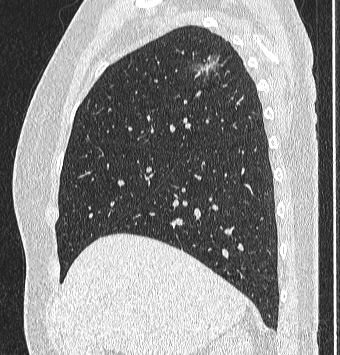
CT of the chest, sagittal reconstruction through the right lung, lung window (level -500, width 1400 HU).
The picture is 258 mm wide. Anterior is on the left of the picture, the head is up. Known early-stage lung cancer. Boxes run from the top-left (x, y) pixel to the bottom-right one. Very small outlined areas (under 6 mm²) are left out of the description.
On this image: This plane shows a nodule within the upper right lung, with aerated lung around it, posteriorly, about 26 by 15 mm. Position: (192, 54) to (223, 77).
IMPRESSION: In keeping with the known early-stage lung cancer.